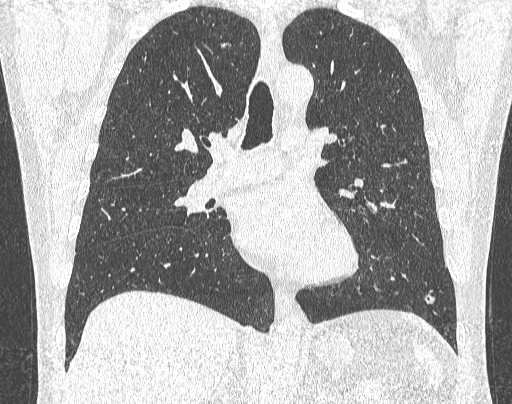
CT of the chest, coronal reformatted image, lung window.
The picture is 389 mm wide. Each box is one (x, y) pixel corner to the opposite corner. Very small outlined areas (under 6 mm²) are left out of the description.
Description: There is a lesion in the lower left lung, surrounded by aerated lung, measuring about 10 x 7 mm on this plane. This plane passes near the tumor's edge. It lies within (421, 294) to (433, 302).